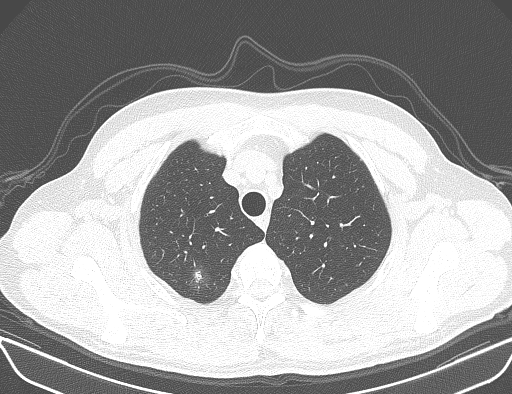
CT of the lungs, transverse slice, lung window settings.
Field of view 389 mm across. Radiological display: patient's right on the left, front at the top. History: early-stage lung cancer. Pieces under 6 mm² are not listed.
FINDINGS: A nodule is seen within the upper right lung, with aerated lung around it, posteriorly; it measures about 19 by 18 mm here.
IMPRESSION: This is the known early-stage lung cancer.